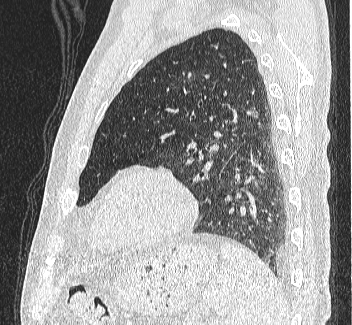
CT of the lungs, sagittal reformat through the left lung, lung window settings.
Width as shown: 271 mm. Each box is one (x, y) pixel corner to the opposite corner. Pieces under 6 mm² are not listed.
{"findings": "This plane shows a nodule within the upper left lung, with aerated lung around it, about 6 by 4 mm. This plane passes near the tumor's edge.", "position": "(188, 71) to (192, 78)."}